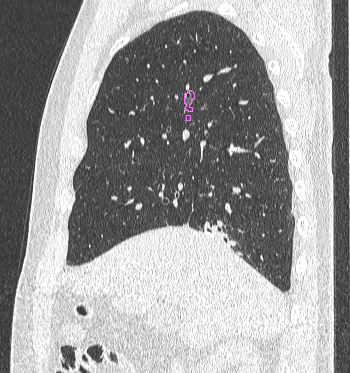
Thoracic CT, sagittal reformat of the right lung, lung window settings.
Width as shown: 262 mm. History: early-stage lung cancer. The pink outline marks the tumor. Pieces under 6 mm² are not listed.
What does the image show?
The outlined tumor is cut in two separate parts on this plane. The tumor lies within the right lung, with aerated lung around it. Part 1 measures about 15 by 7 mm. Part 2 measures about 3 x 3 mm. Only the margin of the tumor lies in this plane.